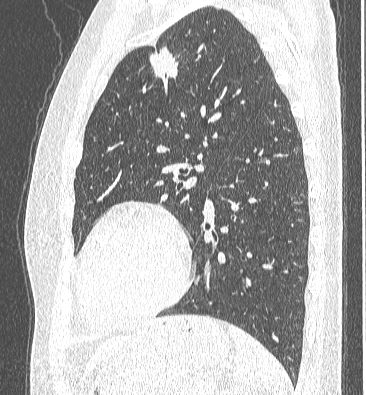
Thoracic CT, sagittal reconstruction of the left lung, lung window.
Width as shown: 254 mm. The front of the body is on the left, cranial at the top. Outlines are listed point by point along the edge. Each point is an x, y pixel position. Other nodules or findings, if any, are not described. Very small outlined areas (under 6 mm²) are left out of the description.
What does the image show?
Solid nodule within the upper left lung, with aerated lung around it, about 2.6 x 2.0 cm in this plane. Primary lung cancer should be considered.
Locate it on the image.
Its outline runs through 162,46 165,46 167,52 172,53 172,58 174,61 179,62 178,73 173,80 169,80 168,78 158,78 157,75 154,73 154,68 151,65 151,56 155,55 157,50 158,52.